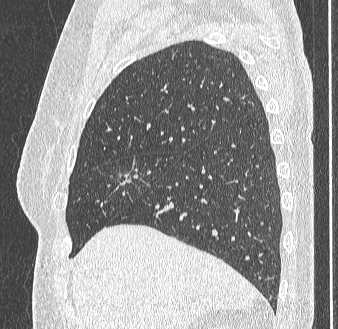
Chest CT, sagittal reformatted image through the right lung, lung window settings.
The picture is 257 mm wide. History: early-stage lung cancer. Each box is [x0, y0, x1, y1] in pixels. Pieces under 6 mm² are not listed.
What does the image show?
This plane shows a nodule in the right lung, surrounded by aerated lung, about 1.3 x 1.1 cm. Only the margin of the tumor lies in this plane.
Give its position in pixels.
Position: [120, 171, 132, 185].